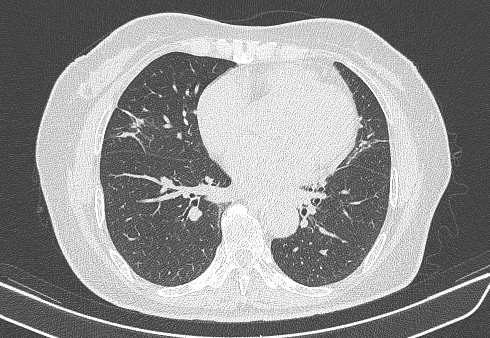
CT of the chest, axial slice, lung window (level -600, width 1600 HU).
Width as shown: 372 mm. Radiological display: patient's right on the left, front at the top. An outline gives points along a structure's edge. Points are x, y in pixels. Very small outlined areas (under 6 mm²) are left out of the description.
- Findings: There is a nodule within the right lung, with aerated lung around it, measuring about 2.0 x 1.7 cm on this slice.
- Position: Its outline runs through 132,114 136,116 136,120 140,124 143,123 145,126 143,128 140,127 137,129 139,131 137,135 127,134 123,137 121,134 124,130 131,131 136,129 130,123 130,116.
- Impression: Primary lung cancer should be considered.